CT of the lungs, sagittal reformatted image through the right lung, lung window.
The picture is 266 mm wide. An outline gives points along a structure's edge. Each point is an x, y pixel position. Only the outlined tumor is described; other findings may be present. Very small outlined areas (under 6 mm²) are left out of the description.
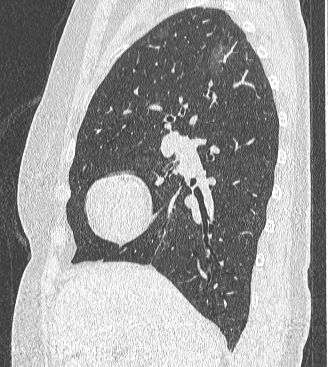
{"findings": "Lesion within the upper right lung, with aerated lung around it, toward the back, about 28 by 18 mm in this plane.", "position": "Its outline runs through (219, 42) (229, 43) (229, 49) (231, 50) (232, 54) (229, 58) (228, 62) (226, 61) (219, 61) (218, 62) (219, 72) (214, 73) (213, 72) (214, 58) (212, 57) (211, 49) (216, 48) (218, 46).", "impression": "Suspicious for primary lung cancer."}